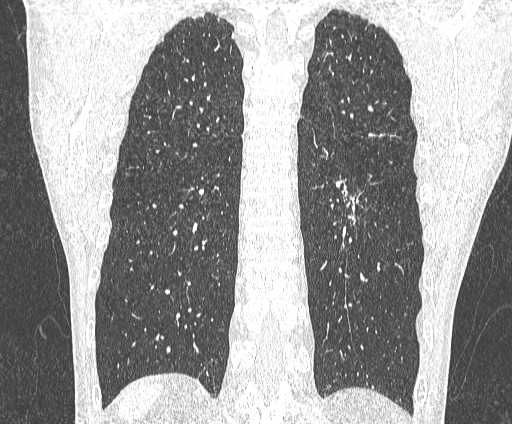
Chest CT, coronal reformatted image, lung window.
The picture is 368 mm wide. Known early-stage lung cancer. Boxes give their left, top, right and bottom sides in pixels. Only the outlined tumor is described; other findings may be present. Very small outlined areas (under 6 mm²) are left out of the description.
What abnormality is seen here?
A nodule is seen within the mid left lung, with aerated lung around it; it measures about 1.9 x 1.5 cm here. In keeping with the known early-stage lung cancer.
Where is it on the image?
It lies within left=339, top=198, right=359, bottom=220.